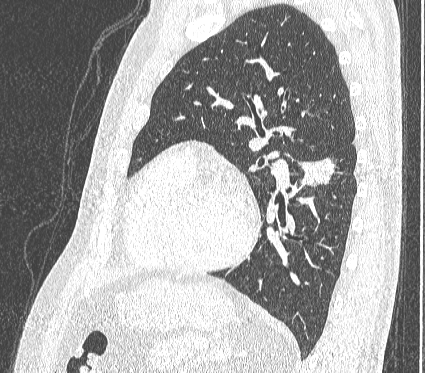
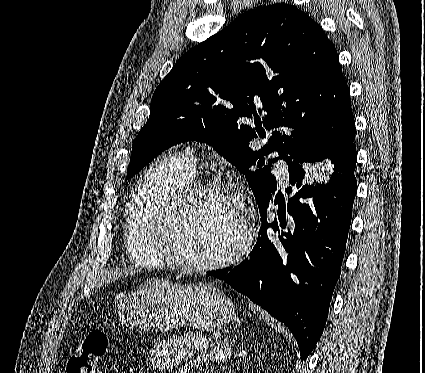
Thoracic CT, sagittal reconstruction of the left lung, shown in a lung window and a soft-tissue window.
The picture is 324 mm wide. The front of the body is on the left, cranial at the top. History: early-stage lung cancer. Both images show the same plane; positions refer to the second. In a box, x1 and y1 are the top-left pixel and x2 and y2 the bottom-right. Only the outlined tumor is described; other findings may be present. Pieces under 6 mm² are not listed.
Findings: A solid lesion is seen in the mid left lung, surrounded by aerated lung, toward the back; it measures about 2.7 x 2.4 cm here. It has a median attenuation of about 70 HU. Its bounding box is x1=303 y1=159 x2=334 y2=184.
Conclusion: This is the known early-stage lung cancer.